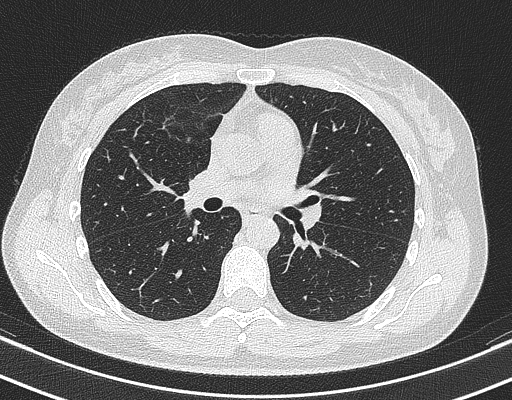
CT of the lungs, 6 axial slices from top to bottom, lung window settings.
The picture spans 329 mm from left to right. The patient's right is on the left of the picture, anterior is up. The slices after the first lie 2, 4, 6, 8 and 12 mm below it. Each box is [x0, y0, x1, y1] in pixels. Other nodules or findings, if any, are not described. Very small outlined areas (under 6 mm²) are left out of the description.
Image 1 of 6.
A nodule is seen in the mid right lung, surrounded by aerated lung, toward the front; it measures about 8 by 5 mm here. This slice lies near the upper end of the tumor. It lies within [163, 128, 173, 136].
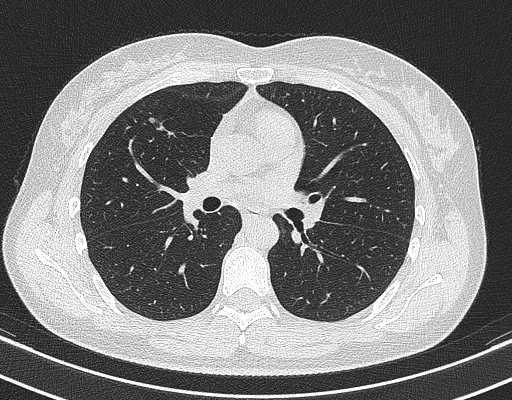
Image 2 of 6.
It measures about 15 x 7 mm on this slice. Its bounding box is [159, 126, 180, 138].
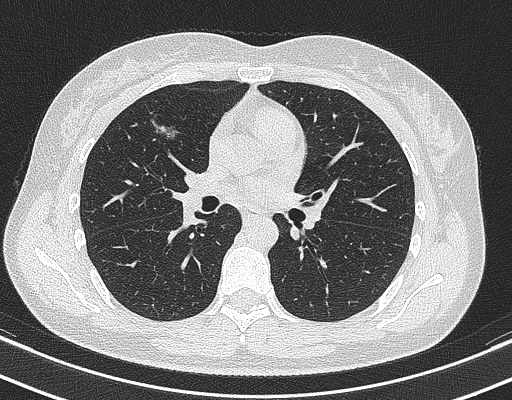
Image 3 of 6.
It measures about 16 by 8 mm on this slice.
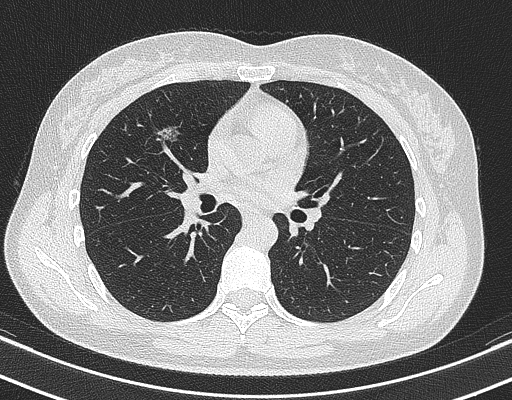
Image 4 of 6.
It measures about 1.5 x 1.0 cm on this slice.
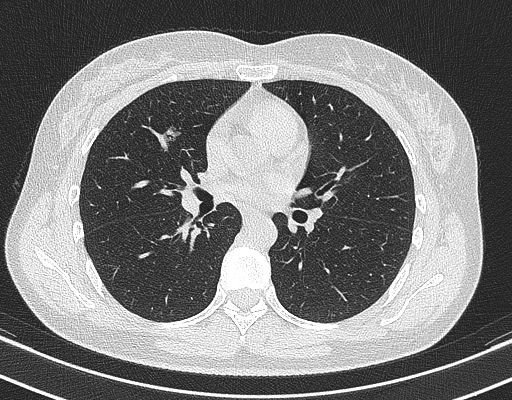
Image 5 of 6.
It measures about 12 x 11 mm on this slice. Position: [162, 127, 179, 141].
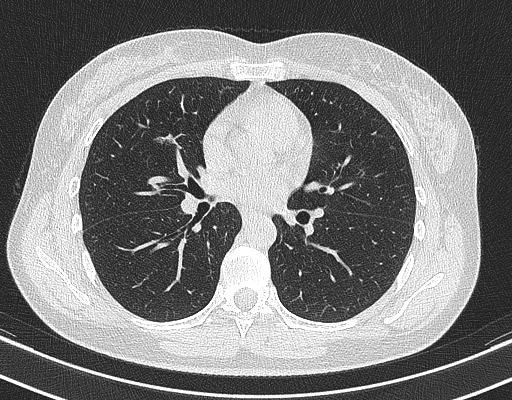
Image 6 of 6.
The nodule measures about 9 by 8 mm here. Its bounding box is [163, 132, 176, 143].
Conclusion: Nodule measuring 15 by 10 mm on its widest slice and 16 mm from top to bottom, volume about 1 mL. Primary lung cancer should be considered.